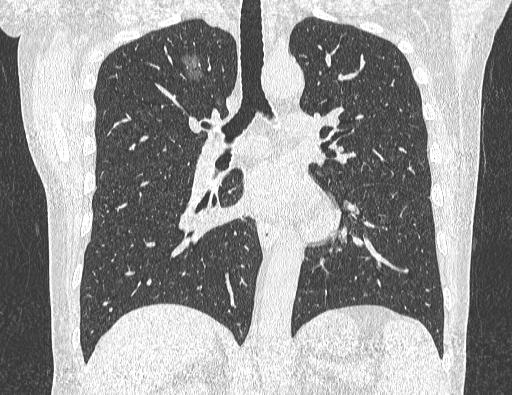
CT of the chest, coronal reformat, lung window (level -600, width 1500 HU).
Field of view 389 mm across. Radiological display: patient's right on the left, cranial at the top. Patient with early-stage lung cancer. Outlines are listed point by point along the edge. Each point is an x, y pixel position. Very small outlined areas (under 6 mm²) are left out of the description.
Findings: There is a pure ground-glass nodule within the upper right lung, with aerated lung around it, measuring about 21 by 17 mm on this plane. Its edge follows (186, 54) (197, 55) (197, 58) (200, 61) (201, 70) (200, 77) (187, 77) (187, 67) (185, 66) (183, 62) (184, 55).
IMPRESSION: This is the known early-stage lung cancer.